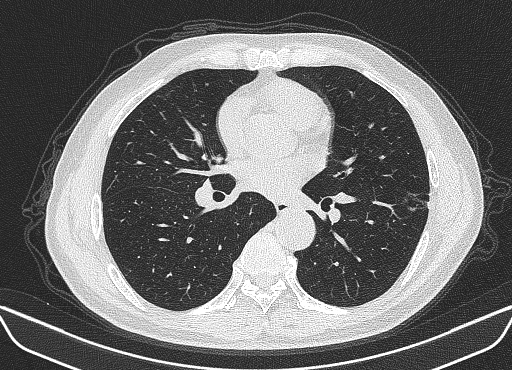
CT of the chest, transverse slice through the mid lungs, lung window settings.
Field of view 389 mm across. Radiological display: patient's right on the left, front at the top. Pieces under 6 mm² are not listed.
There is a ground-glass nodule within the mid left lung, measuring about 18 x 17 mm on this slice. Concerning for primary lung cancer.